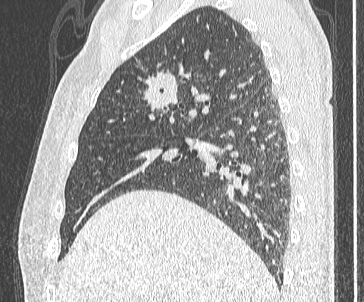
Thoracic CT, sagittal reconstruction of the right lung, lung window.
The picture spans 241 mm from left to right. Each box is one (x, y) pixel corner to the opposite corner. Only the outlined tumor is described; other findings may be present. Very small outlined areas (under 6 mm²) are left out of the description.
Description: A solid lesion is seen in the right lung, surrounded by aerated lung; it measures about 29 by 26 mm here. It lies within (145, 71) to (178, 111).
Conclusion: Concerning for primary lung cancer.